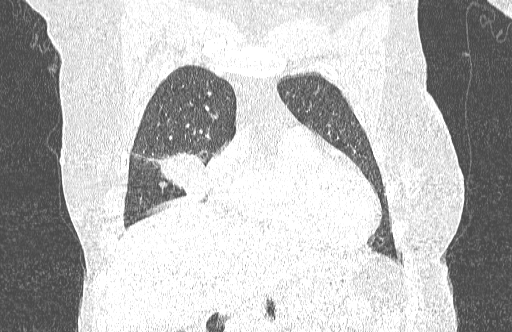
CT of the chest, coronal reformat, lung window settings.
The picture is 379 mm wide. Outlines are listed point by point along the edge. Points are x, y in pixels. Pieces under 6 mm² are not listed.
This plane shows a solid mass in the right lung, about 4.2 x 3.0 cm. Its edge follows (189, 150) (194, 151) (203, 166) (205, 188) (203, 194) (200, 195) (188, 195) (179, 183) (173, 180) (166, 180) (158, 165) (160, 159) (164, 158) (169, 153) (180, 154) (182, 151). Primary lung cancer should be considered.